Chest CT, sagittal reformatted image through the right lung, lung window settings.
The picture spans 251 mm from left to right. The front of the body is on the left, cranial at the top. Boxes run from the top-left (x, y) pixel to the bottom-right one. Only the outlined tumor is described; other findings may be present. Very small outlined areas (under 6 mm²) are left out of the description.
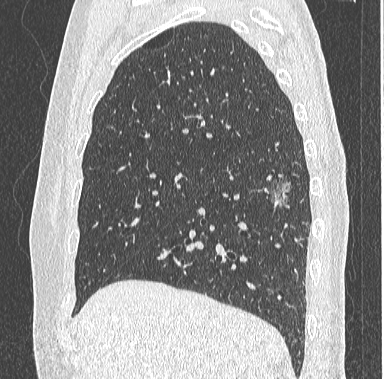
This plane shows a nodule within the mid right lung, with aerated lung around it, posteriorly, about 2.2 x 1.6 cm. It lies within (271, 176) to (291, 207). Primary lung cancer should be considered.